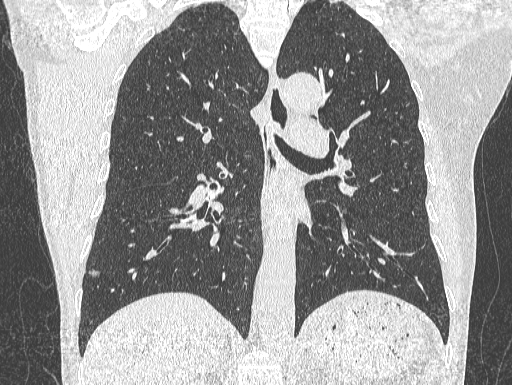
CT of the lungs, coronal reconstruction, lung window (level -600, width 1600 HU).
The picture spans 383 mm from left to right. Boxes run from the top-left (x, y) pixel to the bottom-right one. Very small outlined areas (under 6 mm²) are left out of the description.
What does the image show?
This plane shows a nodule within the lower right lung, with aerated lung around it, about 9 by 8 mm. Suspicious for primary lung cancer.
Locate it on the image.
Location on the image: (88, 269) to (98, 277).